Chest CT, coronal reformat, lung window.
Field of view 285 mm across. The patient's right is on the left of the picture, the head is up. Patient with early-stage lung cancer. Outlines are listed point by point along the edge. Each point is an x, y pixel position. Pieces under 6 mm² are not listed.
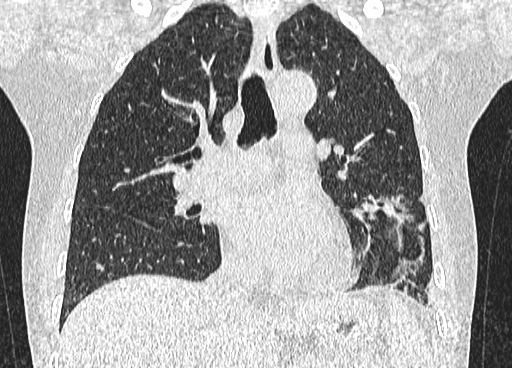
A solid nodule is seen in the lower left lung, surrounded by aerated lung; it measures about 2.2 x 1.5 cm here. Outline: 399,199 403,199 404,201 403,213 408,216 408,231 403,231 401,224 395,224 392,220 387,220 387,217 383,216 379,209 382,203 398,201. In keeping with the known early-stage lung cancer.